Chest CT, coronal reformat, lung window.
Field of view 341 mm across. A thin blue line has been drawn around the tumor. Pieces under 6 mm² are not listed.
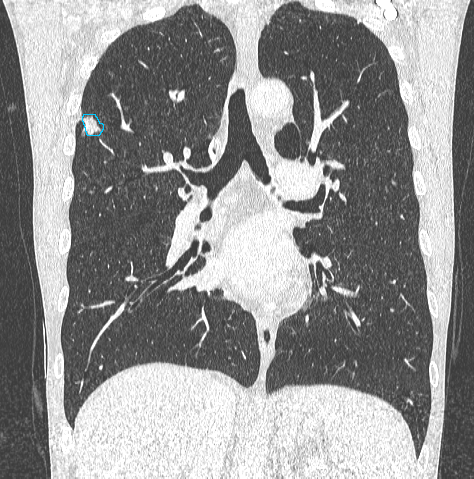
{"findings": "There is a nodule in the upper right lung, surrounded by aerated lung, measuring about 18 by 13 mm on this plane.", "impression": "Suspicious for primary lung cancer."}